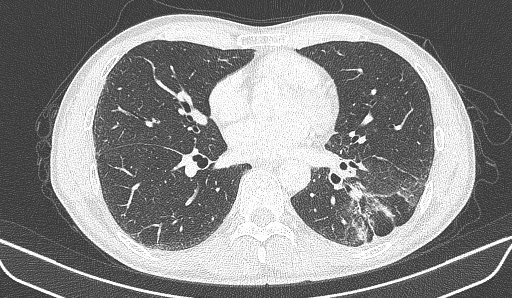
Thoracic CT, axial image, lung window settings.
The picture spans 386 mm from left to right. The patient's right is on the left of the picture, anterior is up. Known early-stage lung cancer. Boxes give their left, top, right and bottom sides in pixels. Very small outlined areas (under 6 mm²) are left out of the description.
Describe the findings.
The outlined tumor is cut in two separate parts on this slice. The tumor lies within the left lung, posteriorly. Part 1 measures about 5 x 5 mm. Part 2 measures about 5 by 5 mm. This slice lies near the upper end of the tumor.
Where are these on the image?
Part 1. It lies within left=368, top=210, right=373, bottom=215. Part 2. Its bounding box is left=359, top=200, right=364, bottom=205.